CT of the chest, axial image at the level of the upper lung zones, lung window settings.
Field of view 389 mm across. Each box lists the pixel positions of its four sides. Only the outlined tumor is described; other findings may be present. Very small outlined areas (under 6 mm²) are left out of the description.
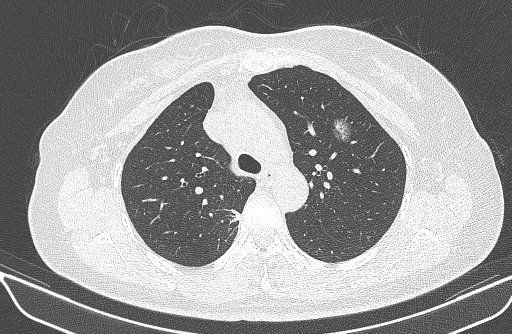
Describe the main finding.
Nodule within the upper left lung, with aerated lung around it, about 21 x 16 mm in this plane. Primary lung cancer should be considered.
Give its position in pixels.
Position: left=333, top=119, right=353, bottom=141.